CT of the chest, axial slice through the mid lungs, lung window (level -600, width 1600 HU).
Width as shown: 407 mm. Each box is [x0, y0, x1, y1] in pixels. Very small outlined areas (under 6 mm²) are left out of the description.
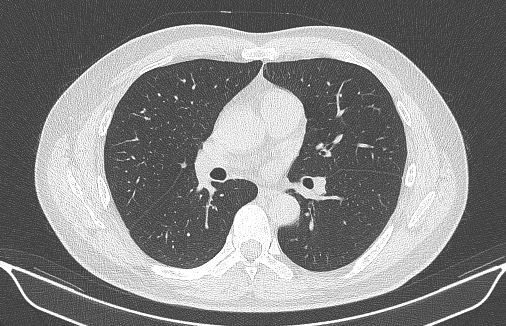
FINDINGS: There is a nodule in the mid right lung, surrounded by aerated lung, measuring about 14 by 9 mm on this slice. Location on the image: [175, 159, 190, 169].
Impression: Primary lung cancer should be considered.